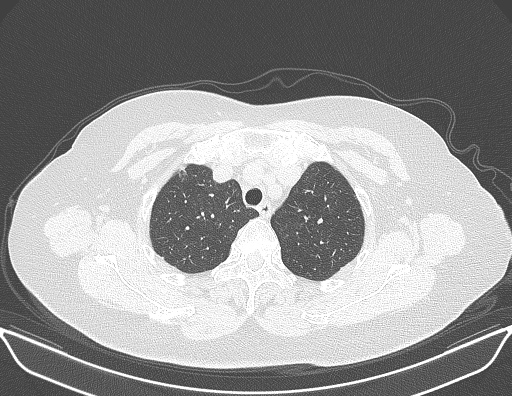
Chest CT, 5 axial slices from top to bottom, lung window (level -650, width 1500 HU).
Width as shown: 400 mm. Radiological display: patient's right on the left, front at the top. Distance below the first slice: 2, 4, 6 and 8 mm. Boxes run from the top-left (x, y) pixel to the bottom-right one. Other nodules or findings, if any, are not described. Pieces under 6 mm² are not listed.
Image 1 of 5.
There is a nodule in the upper right lung, toward the front, measuring about 10 x 9 mm on this slice. Its bounding box is (178, 169) to (188, 181).
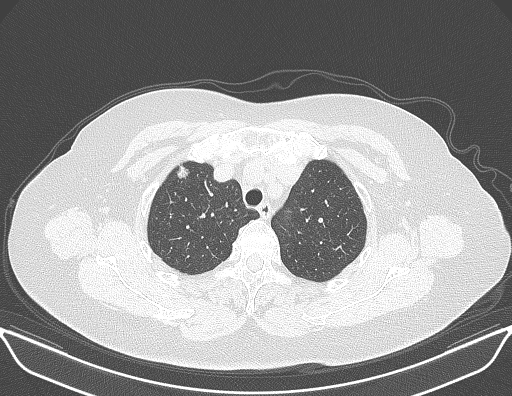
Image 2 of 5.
A nodule is seen in the upper right lung, surrounded by aerated lung, anteriorly; it measures about 12 x 11 mm here. It lies within (176, 167) to (189, 180).
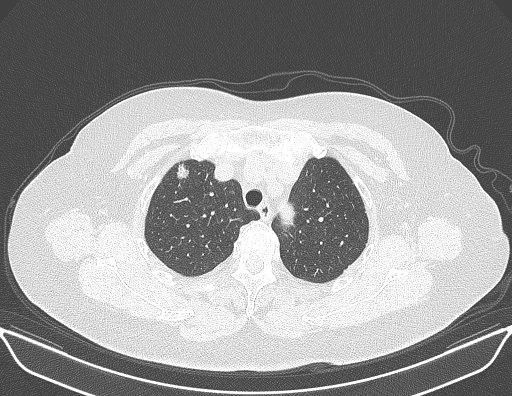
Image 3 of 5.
At this level it is about 14 by 12 mm. It lies within (176, 163) to (189, 179).
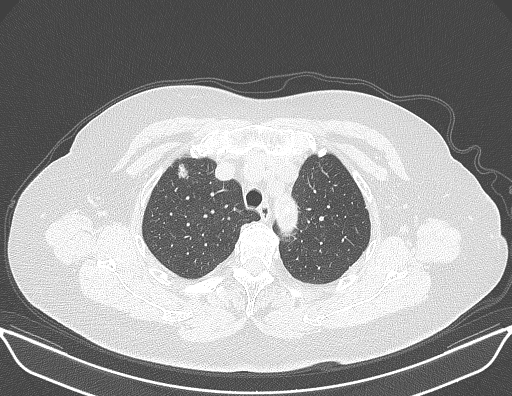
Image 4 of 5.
It measures about 15 x 11 mm on this slice. Location on the image: (176, 163) to (189, 180).
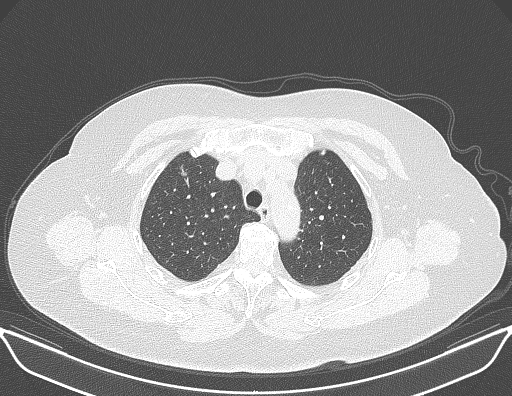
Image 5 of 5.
The nodule measures about 13 by 8 mm here. It lies within (178, 165) to (188, 178).
IMPRESSION: The nodule measures 14 x 12 mm at its widest and spans 12 mm craniocaudally. Suspicious for primary lung cancer.